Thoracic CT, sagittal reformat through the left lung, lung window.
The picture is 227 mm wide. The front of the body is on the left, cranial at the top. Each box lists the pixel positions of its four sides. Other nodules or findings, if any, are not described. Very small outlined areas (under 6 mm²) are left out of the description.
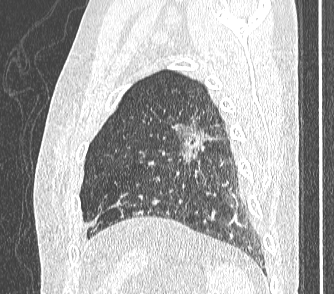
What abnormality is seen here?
Nodule in the mid left lung, surrounded by aerated lung, about 36 by 25 mm in this plane. Primary lung cancer should be considered.
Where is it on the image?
Location on the image: left=177, top=116, right=211, bottom=164.